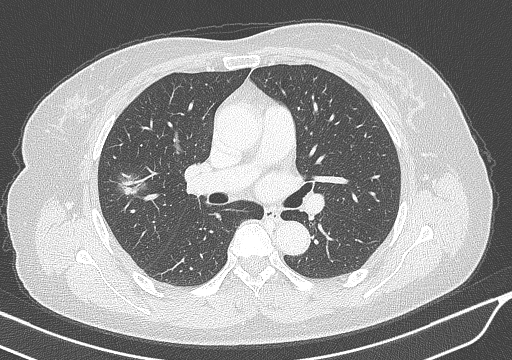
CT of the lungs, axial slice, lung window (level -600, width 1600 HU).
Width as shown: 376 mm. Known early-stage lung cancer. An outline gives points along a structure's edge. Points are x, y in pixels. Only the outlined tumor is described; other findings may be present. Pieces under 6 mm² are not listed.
FINDINGS: Nodule within the mid right lung, with aerated lung around it, about 23 x 20 mm in this plane. Outline: 132,172 134,172 137,176 143,180 144,179 146,185 146,188 142,192 138,193 140,196 134,200 130,198 131,196 130,195 122,193 117,187 119,181 118,177 119,174 121,173 130,174.
Summary: This is the known early-stage lung cancer.